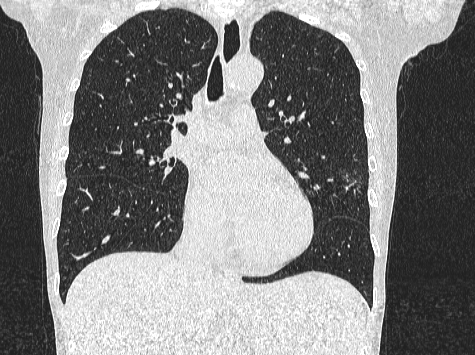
CT of the chest, coronal reconstruction, lung window.
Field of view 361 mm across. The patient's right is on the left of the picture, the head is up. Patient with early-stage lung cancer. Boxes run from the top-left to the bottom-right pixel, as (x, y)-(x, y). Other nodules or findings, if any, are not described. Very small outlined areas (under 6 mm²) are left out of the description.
{"findings": "There is a nodule in the mid left lung, surrounded by aerated lung, measuring about 17 x 13 mm on this plane.", "position": "It lies within (340, 168)-(361, 181).", "impression": "This is the known early-stage lung cancer."}